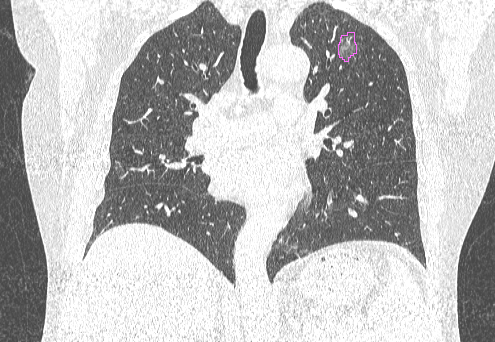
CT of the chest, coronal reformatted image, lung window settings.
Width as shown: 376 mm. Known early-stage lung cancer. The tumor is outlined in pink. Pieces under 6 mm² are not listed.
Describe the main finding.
Nodule in the upper left lung, surrounded by aerated lung, about 2.2 x 1.4 cm in this plane. This is the known early-stage lung cancer.